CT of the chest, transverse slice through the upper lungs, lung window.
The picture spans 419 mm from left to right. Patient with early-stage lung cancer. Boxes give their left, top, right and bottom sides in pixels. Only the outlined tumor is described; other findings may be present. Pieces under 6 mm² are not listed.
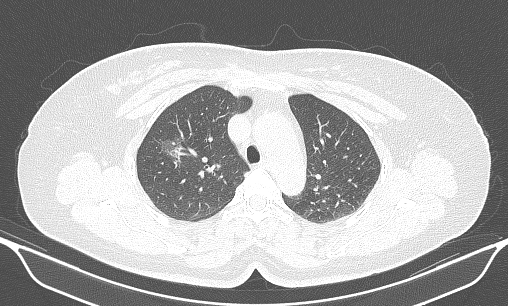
There is a nodule within the upper right lung, with aerated lung around it, measuring about 2.6 x 2.3 cm on this slice. Its bounding box is left=161, top=136, right=187, bottom=163. In keeping with the known early-stage lung cancer.